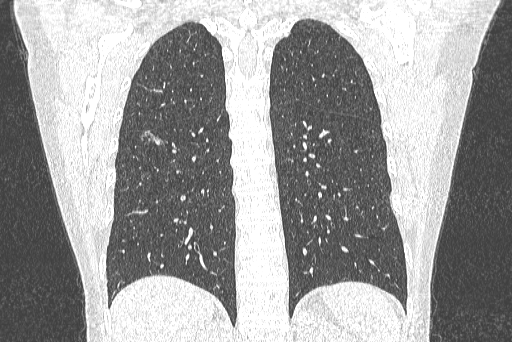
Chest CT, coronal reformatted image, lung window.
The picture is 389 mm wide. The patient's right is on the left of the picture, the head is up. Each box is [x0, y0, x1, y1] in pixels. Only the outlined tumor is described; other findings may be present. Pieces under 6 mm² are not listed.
Nodule in the mid right lung, surrounded by aerated lung, about 14 x 9 mm in this plane. Its bounding box is [146, 132, 162, 145]. Primary lung cancer should be considered.